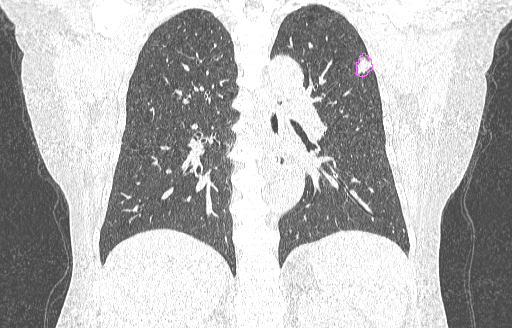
CT of the lungs, coronal reformatted image, lung window (level -700, width 1500 HU).
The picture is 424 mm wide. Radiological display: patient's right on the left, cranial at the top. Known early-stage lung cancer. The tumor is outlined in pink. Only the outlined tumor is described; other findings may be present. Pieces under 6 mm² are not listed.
Findings: This plane shows a solid nodule within the upper left lung, about 1.8 x 1.3 cm.
Summary: In keeping with the known early-stage lung cancer.